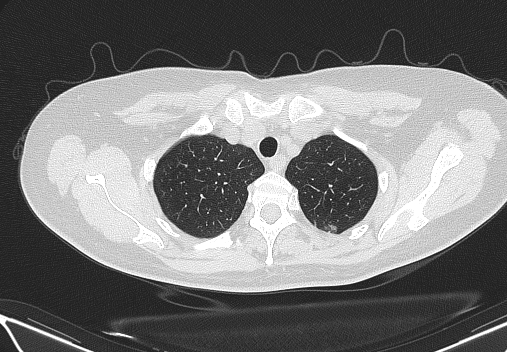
CT of the chest, axial slice through the upper lungs, lung window.
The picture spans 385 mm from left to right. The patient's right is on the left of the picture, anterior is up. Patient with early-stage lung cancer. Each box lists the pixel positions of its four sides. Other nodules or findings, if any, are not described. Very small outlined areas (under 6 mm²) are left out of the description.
On this image: There is a nodule within the upper left lung, measuring about 15 by 9 mm on this slice. Position: left=319, top=221, right=337, bottom=233.
Conclusion: In keeping with the known early-stage lung cancer.